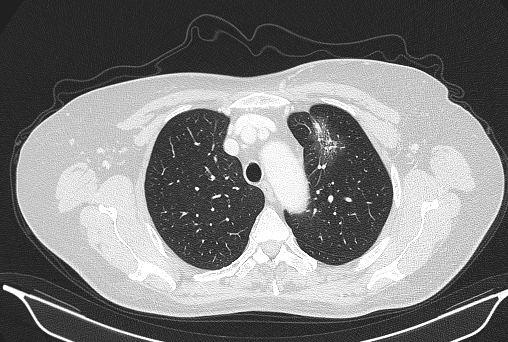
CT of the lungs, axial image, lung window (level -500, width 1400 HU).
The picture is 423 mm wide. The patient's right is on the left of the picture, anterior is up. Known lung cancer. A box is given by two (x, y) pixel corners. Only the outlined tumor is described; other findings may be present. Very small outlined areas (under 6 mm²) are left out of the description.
Description: There is a mass within the upper left lung, with aerated lung around it, toward the front, measuring about 45 by 32 mm on this slice. Its bounding box is (306, 117)-(344, 168).
IMPRESSION: In keeping with the known lung cancer.